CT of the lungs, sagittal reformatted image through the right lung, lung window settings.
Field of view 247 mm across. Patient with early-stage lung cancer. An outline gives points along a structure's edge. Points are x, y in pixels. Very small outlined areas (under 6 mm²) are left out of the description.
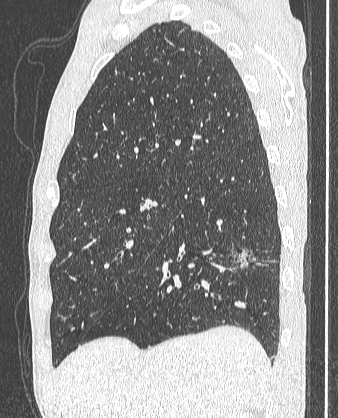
Lesion within the lower right lung, with aerated lung around it, posteriorly, about 20 x 15 mm in this plane. Outline: (243, 244) (250, 245) (253, 253) (252, 258) (247, 261) (247, 269) (245, 270) (240, 269) (239, 267) (235, 266) (233, 263) (234, 253) (237, 246). This is the known early-stage lung cancer.